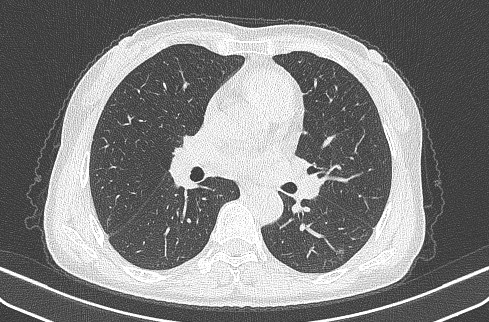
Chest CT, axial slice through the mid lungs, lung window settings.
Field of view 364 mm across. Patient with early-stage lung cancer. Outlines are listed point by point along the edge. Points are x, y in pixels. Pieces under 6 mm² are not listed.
There is a nodule within the mid left lung, with aerated lung around it, posteriorly, measuring about 10 x 7 mm on this slice. Outline: 339,248 342,248 344,251 343,259 341,261 338,259 337,257 338,255 336,253. This is the known early-stage lung cancer.